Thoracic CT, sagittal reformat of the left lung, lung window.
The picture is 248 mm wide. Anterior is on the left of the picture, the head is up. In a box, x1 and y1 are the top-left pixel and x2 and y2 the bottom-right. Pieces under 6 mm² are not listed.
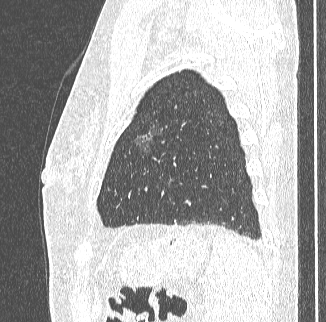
On this image: A nodule is seen within the mid left lung, with aerated lung around it; it measures about 25 x 15 mm here. It lies within x1=137 y1=120 x2=160 y2=149.
Impression: Suspicious for primary lung cancer.